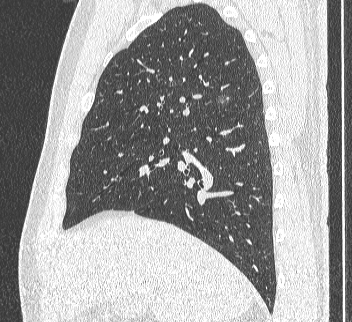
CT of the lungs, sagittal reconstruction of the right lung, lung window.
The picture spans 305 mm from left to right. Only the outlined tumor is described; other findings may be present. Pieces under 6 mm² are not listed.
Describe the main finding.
There is a nodule within the right lung, with aerated lung around it, posteriorly, measuring about 15 x 15 mm on this plane. Concerning for primary lung cancer.